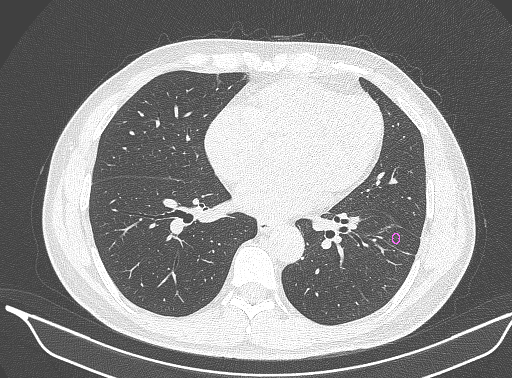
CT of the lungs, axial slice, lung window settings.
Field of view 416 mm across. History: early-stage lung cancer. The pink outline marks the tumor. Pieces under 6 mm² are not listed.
This slice shows a nodule within the left lung, with aerated lung around it, about 7 x 5 mm. The tumor is larger on the slices below.